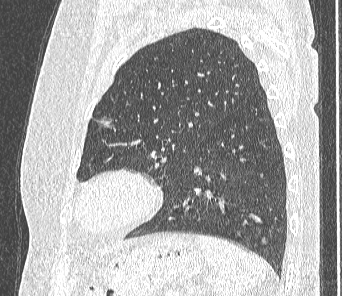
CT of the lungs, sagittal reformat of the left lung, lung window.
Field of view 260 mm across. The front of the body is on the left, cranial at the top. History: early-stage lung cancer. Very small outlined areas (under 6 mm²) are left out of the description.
FINDINGS: Nodule within the mid left lung, with aerated lung around it, anteriorly, about 16 by 9 mm in this plane.
Impression: This is the known early-stage lung cancer.